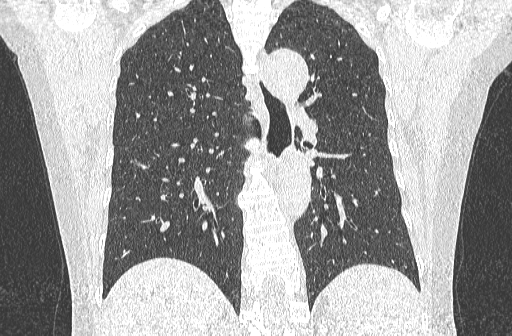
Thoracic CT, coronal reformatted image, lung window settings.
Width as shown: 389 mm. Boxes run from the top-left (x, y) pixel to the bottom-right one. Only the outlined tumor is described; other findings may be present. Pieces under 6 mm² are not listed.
FINDINGS: This plane shows a nodule in the mid right lung, surrounded by aerated lung, about 6 x 3 mm. Only the margin of the tumor lies in this plane. Location on the image: (139, 163) to (142, 170).